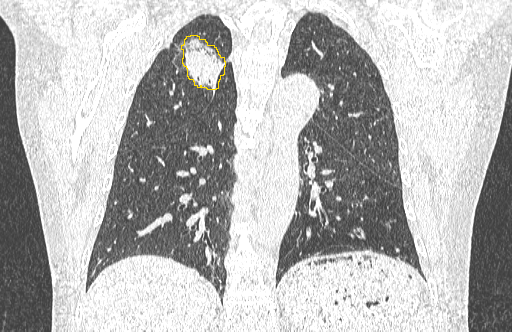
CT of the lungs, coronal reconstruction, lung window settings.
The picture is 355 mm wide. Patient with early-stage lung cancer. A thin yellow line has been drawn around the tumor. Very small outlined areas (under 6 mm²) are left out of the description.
On this image: This plane shows a solid mass within the upper right lung, about 41 by 28 mm.
Impression: This is the known early-stage lung cancer.